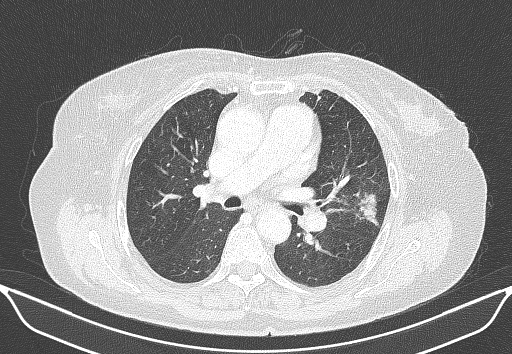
Chest CT, axial slice through the mid lungs, lung window.
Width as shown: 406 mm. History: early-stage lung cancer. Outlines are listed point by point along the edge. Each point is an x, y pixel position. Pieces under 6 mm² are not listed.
- Findings: A nodule is seen within the mid left lung, with aerated lung around it; it measures about 2.4 x 2.0 cm here.
- Position: Its edge follows 372,194 374,195 376,194 378,196 375,202 377,210 375,214 376,219 373,222 367,222 362,219 361,217 357,216 359,211 356,208 355,203 360,197 364,198 367,195.
- Impression: This is the known early-stage lung cancer.